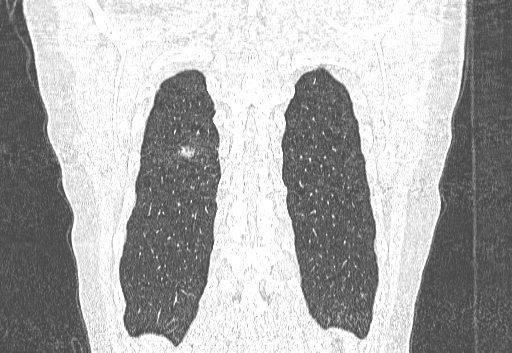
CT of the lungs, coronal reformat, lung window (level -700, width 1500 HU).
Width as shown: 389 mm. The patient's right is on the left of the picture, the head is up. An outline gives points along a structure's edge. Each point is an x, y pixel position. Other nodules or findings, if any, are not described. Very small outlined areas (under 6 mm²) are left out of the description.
Description: There is a lesion in the mid right lung, surrounded by aerated lung, measuring about 12 by 7 mm on this plane. Only the margin of the tumor lies in this plane. Its edge follows (181, 147) (188, 147) (190, 150) (193, 147) (194, 152) (181, 153) (180, 152).